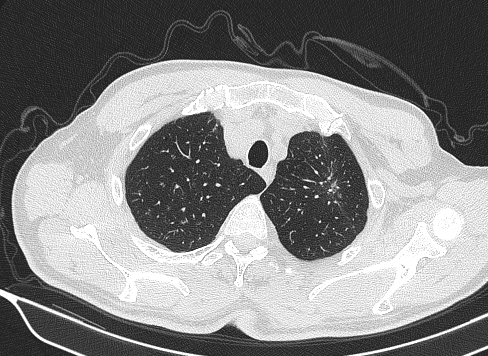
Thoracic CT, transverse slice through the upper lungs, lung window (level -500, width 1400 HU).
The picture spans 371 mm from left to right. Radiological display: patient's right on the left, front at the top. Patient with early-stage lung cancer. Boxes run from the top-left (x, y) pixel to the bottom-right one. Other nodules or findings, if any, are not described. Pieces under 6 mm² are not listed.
FINDINGS: Nodule in the upper left lung, surrounded by aerated lung, about 12 by 6 mm in this plane. The tumor is larger on the slices above. Location on the image: (321, 182) to (336, 190).